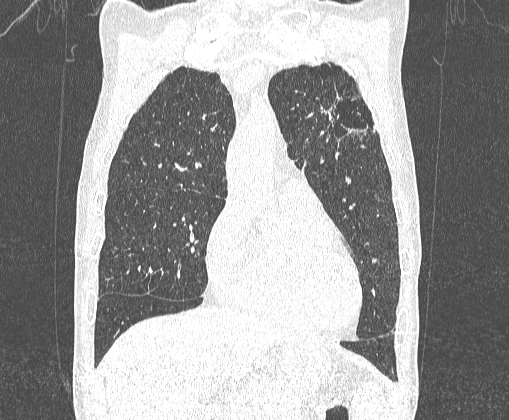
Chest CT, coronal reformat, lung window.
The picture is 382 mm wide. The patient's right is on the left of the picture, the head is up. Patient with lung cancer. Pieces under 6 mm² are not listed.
- Findings: A mass is seen in the left lung; it measures about 42 by 40 mm here.
- Impression: In keeping with the known lung cancer.